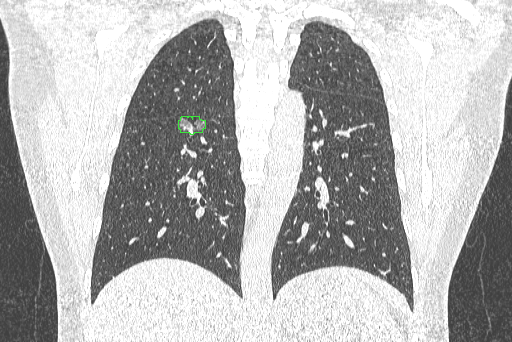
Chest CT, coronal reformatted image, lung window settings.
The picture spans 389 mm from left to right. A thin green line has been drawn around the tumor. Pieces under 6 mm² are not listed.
On this image: A nodule is seen within the mid right lung, with aerated lung around it; it measures about 2.0 x 1.4 cm here.
Summary: Primary lung cancer should be considered.